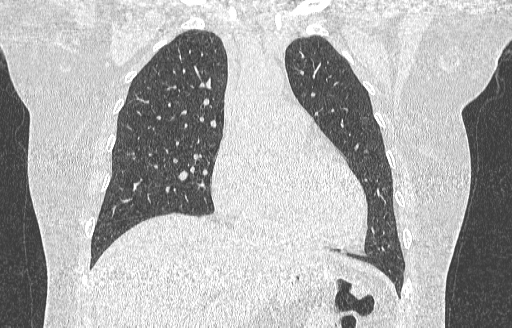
Thoracic CT, coronal reconstruction, lung window settings.
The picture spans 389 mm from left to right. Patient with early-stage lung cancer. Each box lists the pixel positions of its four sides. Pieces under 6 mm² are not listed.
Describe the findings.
Nodule within the mid right lung, with aerated lung around it, about 6 x 4 mm in this plane. Only the margin of the tumor lies in this plane.
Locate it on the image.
Location on the image: left=130, top=150, right=134, bottom=157.